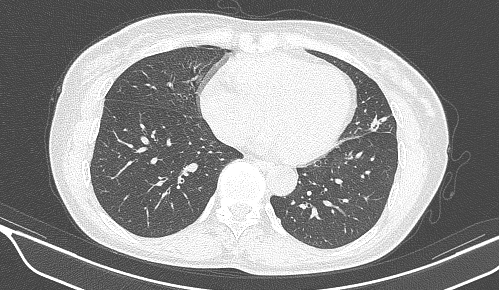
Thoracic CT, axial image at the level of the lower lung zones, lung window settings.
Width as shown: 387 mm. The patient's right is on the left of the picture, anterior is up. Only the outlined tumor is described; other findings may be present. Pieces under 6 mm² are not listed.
On this image: This slice shows a nodule within the lower left lung, with aerated lung around it, about 21 x 10 mm.
Impression: Primary lung cancer should be considered.